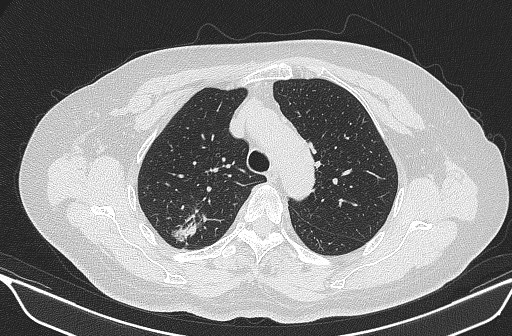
Chest CT, axial image at the level of the upper lung zones, lung window.
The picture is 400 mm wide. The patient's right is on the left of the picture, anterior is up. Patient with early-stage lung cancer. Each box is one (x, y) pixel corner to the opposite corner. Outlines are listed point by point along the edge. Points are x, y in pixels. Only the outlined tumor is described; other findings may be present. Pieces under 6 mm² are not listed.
- Findings: The outlined tumor is cut in two separate parts on this slice. The tumor lies in the upper right lung, surrounded by aerated lung, posteriorly. Part 1 measures about 26 by 15 mm. Part 2 measures about 4 x 3 mm.
- Position: Part 1. Its edge follows 192,214 196,216 195,221 197,223 196,226 197,231 188,241 175,240 172,236 173,233 176,230 180,230 181,228 182,229 189,226 192,221 190,219 190,216. Part 2. Its bounding box is (180, 204) to (182, 207).
- Impression: This is the known early-stage lung cancer.